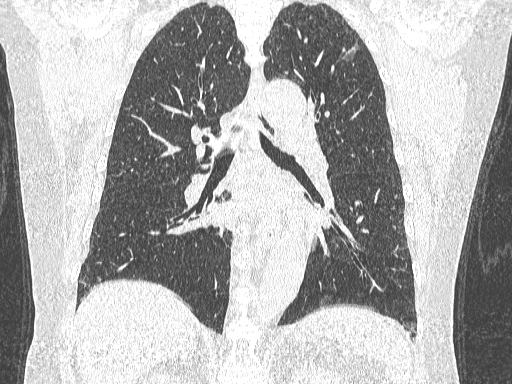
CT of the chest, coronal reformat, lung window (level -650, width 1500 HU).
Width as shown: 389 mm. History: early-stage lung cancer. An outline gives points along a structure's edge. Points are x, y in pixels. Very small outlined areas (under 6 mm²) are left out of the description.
{"findings": "This plane shows a nodule in the upper left lung, surrounded by aerated lung, about 20 x 13 mm.", "position": "350,39 354,43 357,43 358,50 354,54 355,58 354,63 344,63 341,60 340,55 342,52 342,49 344,48 344,46.", "impression": "This is the known early-stage lung cancer."}